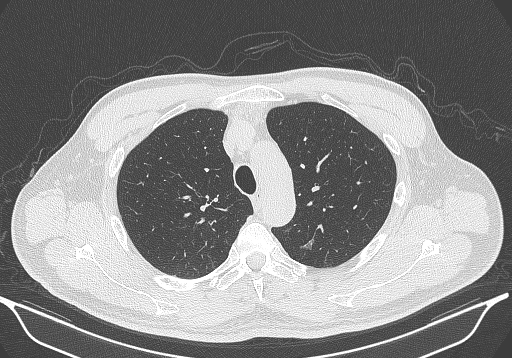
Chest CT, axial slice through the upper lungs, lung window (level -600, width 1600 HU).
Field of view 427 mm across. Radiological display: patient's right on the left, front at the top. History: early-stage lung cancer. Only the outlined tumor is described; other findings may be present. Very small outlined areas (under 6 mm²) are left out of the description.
This slice shows a nodule within the upper left lung, with aerated lung around it, posteriorly, about 15 by 9 mm. In keeping with the known early-stage lung cancer.